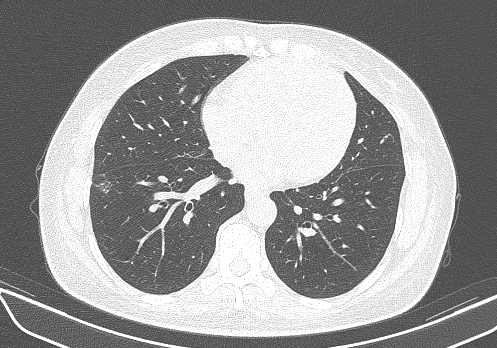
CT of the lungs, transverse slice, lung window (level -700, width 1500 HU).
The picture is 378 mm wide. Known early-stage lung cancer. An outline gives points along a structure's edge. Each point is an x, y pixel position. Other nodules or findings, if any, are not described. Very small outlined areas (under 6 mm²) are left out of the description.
A nodule is seen in the lower right lung, surrounded by aerated lung; it measures about 13 by 11 mm here. Its outline runs through (102, 178) (111, 183) (108, 193) (103, 192) (99, 188) (99, 183). This is the known early-stage lung cancer.